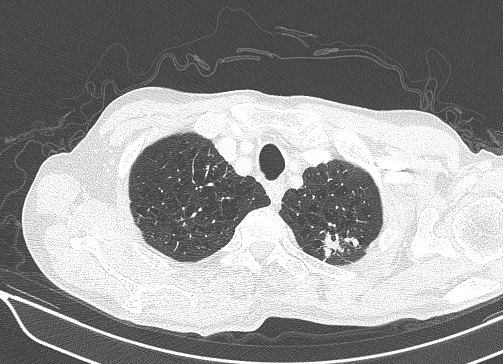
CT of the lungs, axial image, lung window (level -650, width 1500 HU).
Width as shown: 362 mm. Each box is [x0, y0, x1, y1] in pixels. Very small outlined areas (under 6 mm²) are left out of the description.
This slice shows a solid nodule within the upper left lung, with aerated lung around it, posteriorly, about 21 x 20 mm. It lies within [323, 231, 349, 256]. Suspicious for primary lung cancer.